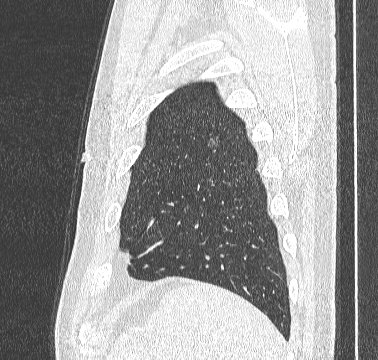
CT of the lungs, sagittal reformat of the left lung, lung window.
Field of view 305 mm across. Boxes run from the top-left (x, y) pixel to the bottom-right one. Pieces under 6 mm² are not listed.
Findings: There is a nodule in the mid left lung, surrounded by aerated lung, measuring about 10 x 8 mm on this plane. Location on the image: (208, 138) to (218, 147).
IMPRESSION: Suspicious for primary lung cancer.